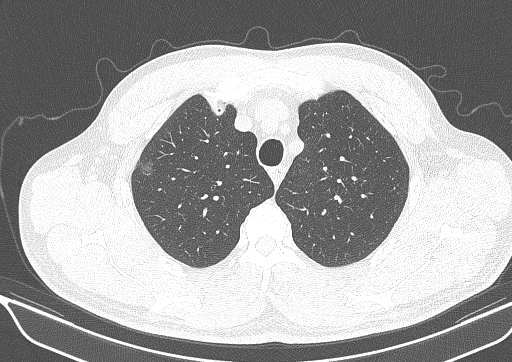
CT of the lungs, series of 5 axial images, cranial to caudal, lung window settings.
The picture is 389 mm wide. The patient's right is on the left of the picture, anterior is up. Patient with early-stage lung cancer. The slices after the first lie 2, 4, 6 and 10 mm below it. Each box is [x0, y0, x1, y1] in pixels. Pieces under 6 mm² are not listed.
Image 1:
A pure ground-glass nodule is seen in the upper right lung, surrounded by aerated lung; it measures about 1.6 x 1.3 cm here.
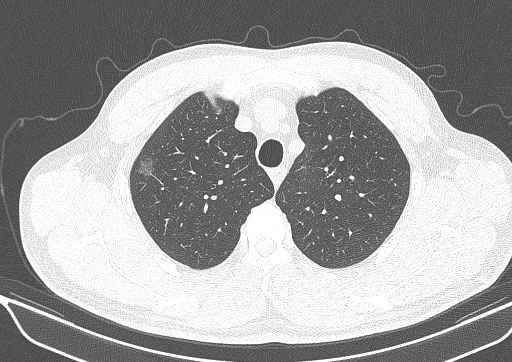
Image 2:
It measures about 17 x 15 mm on this slice.
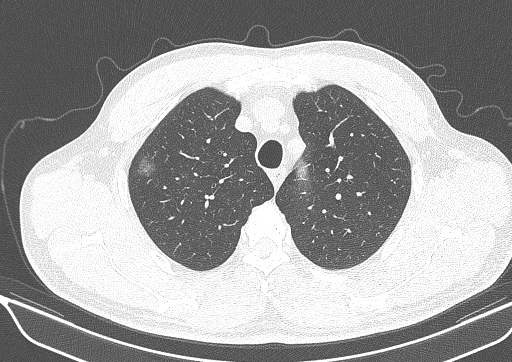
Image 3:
It measures about 1.6 x 1.4 cm on this slice.
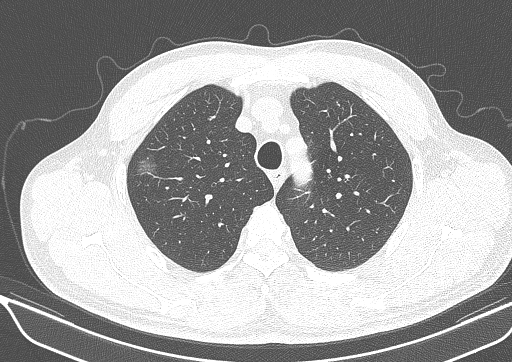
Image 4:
The ground-glass nodule measures about 18 by 17 mm here.
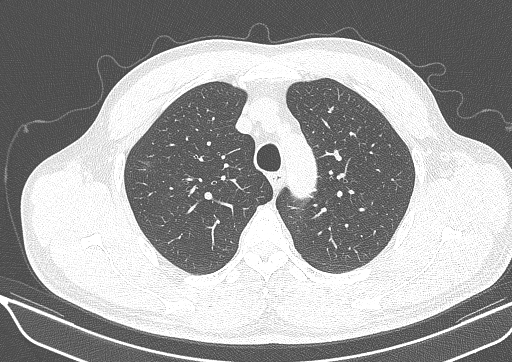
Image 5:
At this level it is about 15 x 11 mm. Position: [137, 160, 153, 173].
Impression: Pure ground-glass nodule measuring 1.8 x 1.7 cm on its widest slice and 12 mm from top to bottom, volume about 1.6 mL. This is the known early-stage lung cancer.